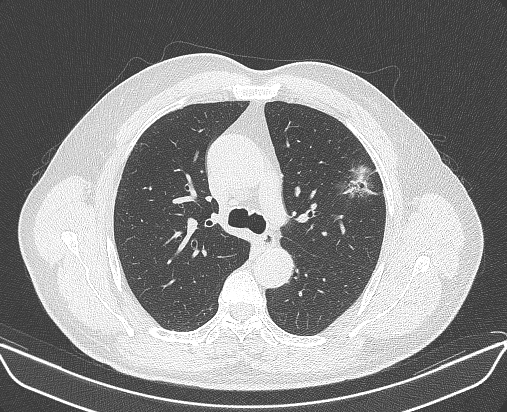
Thoracic CT, axial image, lung window.
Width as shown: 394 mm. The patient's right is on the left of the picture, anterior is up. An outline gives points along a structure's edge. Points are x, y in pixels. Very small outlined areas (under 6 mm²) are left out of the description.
{"findings": "A mass is seen within the left lung, with aerated lung around it; it measures about 31 x 29 mm here.", "position": "Its outline runs through 366,165 366,169 369,172 368,174 372,175 373,177 373,190 369,197 366,198 363,196 360,198 354,195 350,196 343,194 343,175 348,171 345,167 347,169 351,167 358,168 360,166 363,168.", "impression": "Concerning for primary lung cancer."}